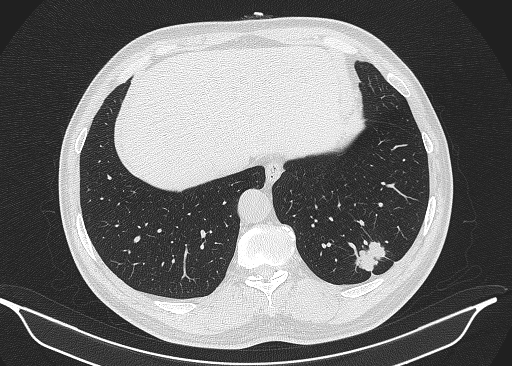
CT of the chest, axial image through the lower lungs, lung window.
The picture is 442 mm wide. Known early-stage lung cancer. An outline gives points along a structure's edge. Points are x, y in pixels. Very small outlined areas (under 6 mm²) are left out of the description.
On this image: This slice shows a mass in the lower left lung, surrounded by aerated lung, posteriorly, about 3.0 x 2.3 cm. Its outline runs through (372, 241) (382, 242) (383, 244) (382, 247) (384, 248) (385, 257) (383, 259) (380, 259) (376, 265) (369, 271) (366, 271) (364, 269) (361, 269) (358, 266) (356, 263) (356, 257) (359, 252) (358, 250) (361, 250) (363, 247) (365, 249) (367, 249) (368, 248) (366, 246).
IMPRESSION: This is the known early-stage lung cancer.